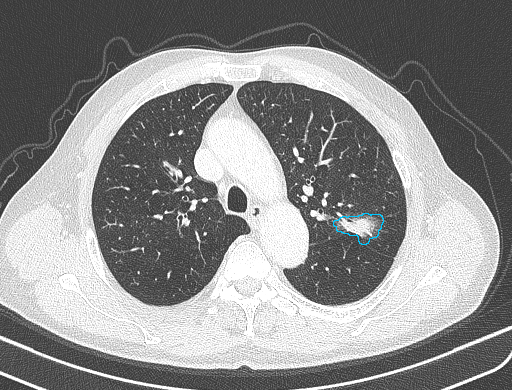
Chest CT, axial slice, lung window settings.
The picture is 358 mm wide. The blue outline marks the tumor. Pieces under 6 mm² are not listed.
Solid mass in the upper left lung, surrounded by aerated lung, about 3.4 x 2.1 cm in this plane. Concerning for primary lung cancer.